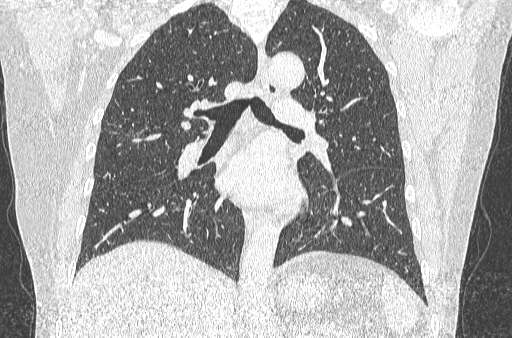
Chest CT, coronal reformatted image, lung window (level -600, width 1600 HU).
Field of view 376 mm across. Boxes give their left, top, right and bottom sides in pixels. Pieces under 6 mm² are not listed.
FINDINGS: This plane shows a nodule in the mid right lung, surrounded by aerated lung, about 1.2 x 1.1 cm. This plane passes near the tumor's edge. It lies within left=127, top=125, right=141, bottom=139.